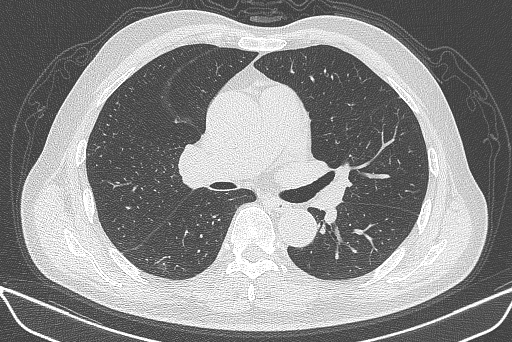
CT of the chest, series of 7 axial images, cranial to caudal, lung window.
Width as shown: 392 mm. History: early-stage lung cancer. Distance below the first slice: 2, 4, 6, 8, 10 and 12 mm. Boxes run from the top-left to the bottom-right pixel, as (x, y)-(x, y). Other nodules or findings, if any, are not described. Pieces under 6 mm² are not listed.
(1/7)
A nodule is seen within the mid right lung, with aerated lung around it, toward the back; it measures about 14 by 8 mm here. Position: (153, 260)-(169, 270).
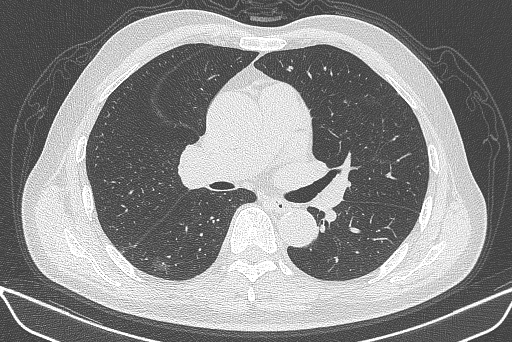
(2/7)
At this level it is about 16 by 13 mm. Its bounding box is (152, 257)-(172, 273).
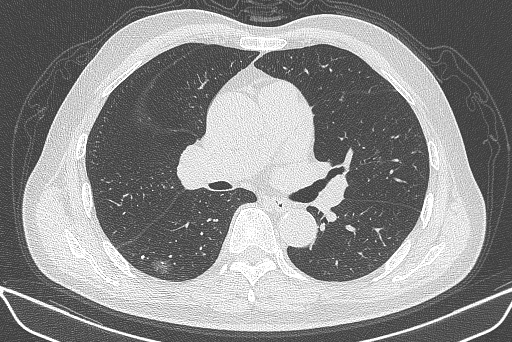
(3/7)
It measures about 16 x 14 mm on this slice. Position: (153, 258)-(172, 274).
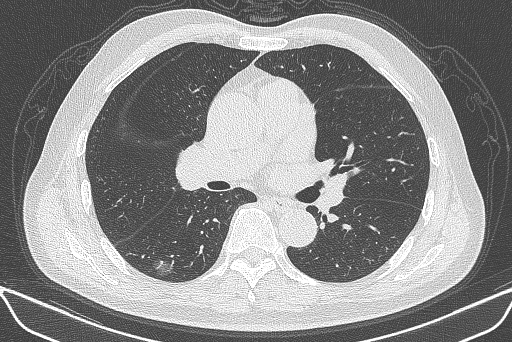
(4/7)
At this level it is about 1.7 x 1.4 cm. Position: (153, 260)-(173, 276).
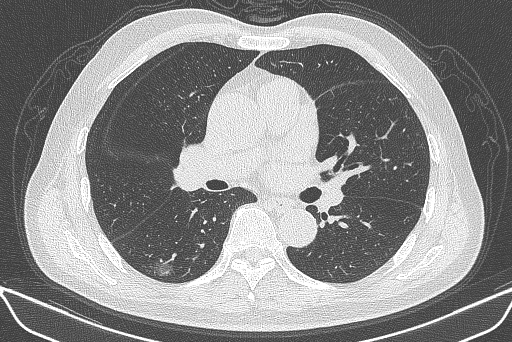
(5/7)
It measures about 17 x 15 mm on this slice. Location on the image: (153, 259)-(174, 277).
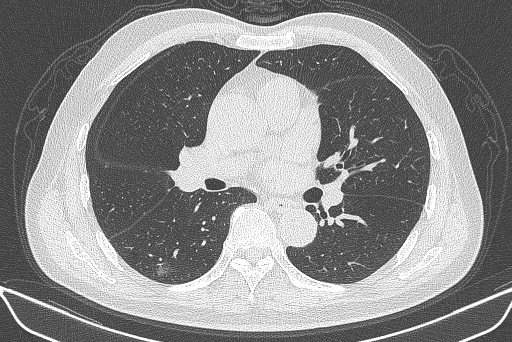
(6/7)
It measures about 1.5 x 1.4 cm on this slice. Location on the image: (154, 260)-(173, 277).
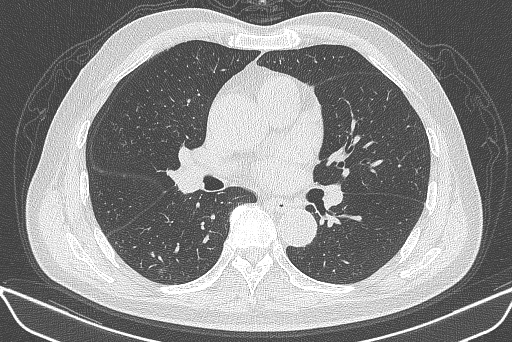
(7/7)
It measures about 11 by 9 mm on this slice. Its bounding box is (158, 263)-(167, 276).
Summary: The nodule measures 17 x 15 mm at its widest and spans 18 mm craniocaudally. In keeping with the known early-stage lung cancer.